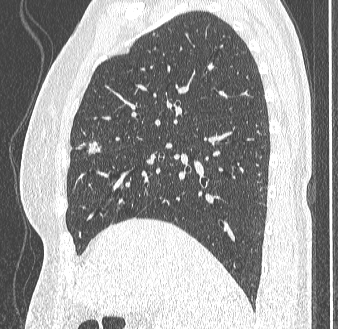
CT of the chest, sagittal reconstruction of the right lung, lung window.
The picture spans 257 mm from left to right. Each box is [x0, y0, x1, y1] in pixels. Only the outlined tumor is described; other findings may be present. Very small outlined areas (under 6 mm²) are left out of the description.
This plane shows a nodule in the mid right lung, surrounded by aerated lung, toward the front, about 1.2 x 1.1 cm. Location on the image: [87, 140, 99, 154]. Concerning for primary lung cancer.